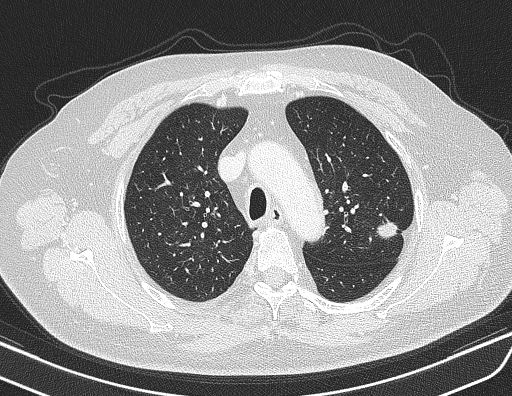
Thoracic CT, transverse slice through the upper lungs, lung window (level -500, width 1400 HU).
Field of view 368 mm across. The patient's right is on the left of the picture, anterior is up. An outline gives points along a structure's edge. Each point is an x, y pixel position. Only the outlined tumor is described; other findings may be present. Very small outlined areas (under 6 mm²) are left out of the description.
This slice shows a solid nodule within the upper left lung, with aerated lung around it, about 18 by 13 mm. Its edge follows 389,222 394,222 398,226 395,235 388,238 382,238 377,236 376,228 378,225 383,223 387,223 388,225. Concerning for primary lung cancer.